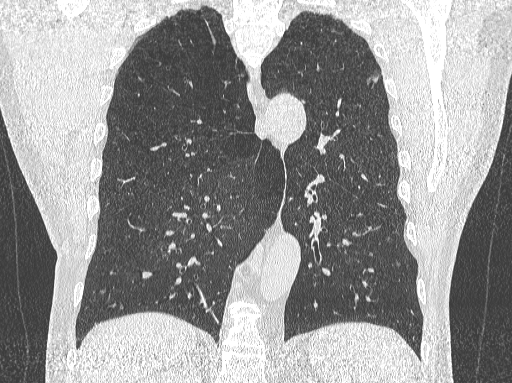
Thoracic CT, coronal reformat, lung window.
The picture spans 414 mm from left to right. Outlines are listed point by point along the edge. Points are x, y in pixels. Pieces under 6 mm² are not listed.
FINDINGS: A nodule is seen in the upper left lung, surrounded by aerated lung; it measures about 1.1 x 1.0 cm here. Its edge follows (369, 75) (377, 75) (378, 77) (377, 81) (374, 83) (373, 86) (371, 86) (370, 84) (367, 83) (367, 79) (369, 77).
Summary: Primary lung cancer should be considered.